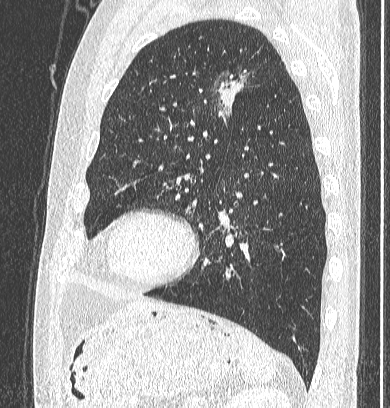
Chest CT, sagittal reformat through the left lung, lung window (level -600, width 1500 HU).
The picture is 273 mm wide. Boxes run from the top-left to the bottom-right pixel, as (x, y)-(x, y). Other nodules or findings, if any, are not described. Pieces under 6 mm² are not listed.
FINDINGS: Mass within the upper left lung, with aerated lung around it, about 4.0 x 2.4 cm in this plane. Location on the image: (213, 66)-(249, 118).
IMPRESSION: Primary lung cancer should be considered.